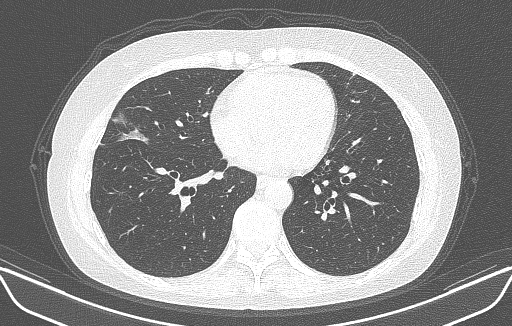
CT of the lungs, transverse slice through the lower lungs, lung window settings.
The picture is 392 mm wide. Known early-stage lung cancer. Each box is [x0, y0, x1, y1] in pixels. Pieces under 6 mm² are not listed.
FINDINGS: A nodule is seen in the lower right lung, surrounded by aerated lung; it measures about 23 by 10 mm here. Location on the image: [119, 130, 148, 143].
Summary: This is the known early-stage lung cancer.